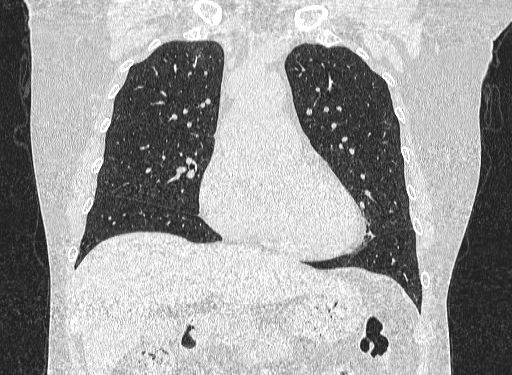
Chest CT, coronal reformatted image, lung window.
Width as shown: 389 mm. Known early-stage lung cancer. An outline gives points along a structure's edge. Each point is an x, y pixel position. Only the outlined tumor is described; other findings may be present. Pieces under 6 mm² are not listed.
{"findings": "Nodule in the upper right lung, surrounded by aerated lung, about 14 by 10 mm in this plane. This plane passes near the tumor's edge.", "position": "Its edge follows 194,49 203,49 203,54 199,54 197,57 197,59 200,62 199,65 196,65 195,63 197,58 192,56."}